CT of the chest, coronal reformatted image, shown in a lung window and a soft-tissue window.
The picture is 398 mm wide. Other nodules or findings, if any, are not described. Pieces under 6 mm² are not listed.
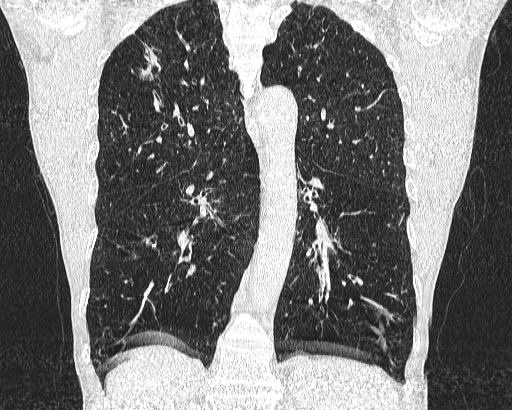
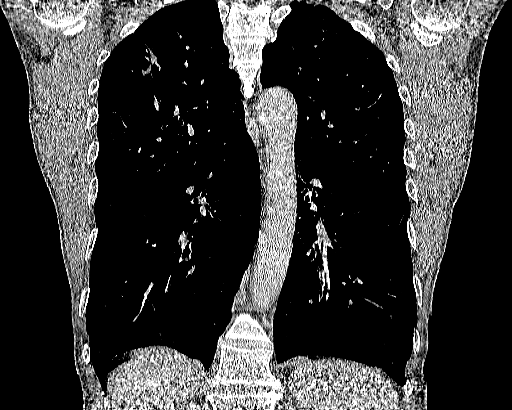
Findings: This plane shows a nodule within the upper right lung, with aerated lung around it, about 2.4 x 1.4 cm.
IMPRESSION: Primary lung cancer should be considered.